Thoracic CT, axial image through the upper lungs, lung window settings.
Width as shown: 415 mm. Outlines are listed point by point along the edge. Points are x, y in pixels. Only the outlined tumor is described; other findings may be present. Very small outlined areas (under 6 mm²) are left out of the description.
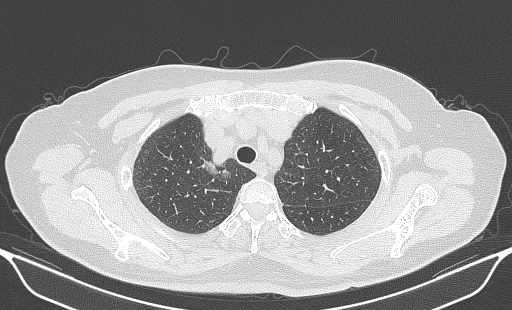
Description: A nodule is seen within the upper right lung; it measures about 27 x 14 mm here. Its edge follows 205,159 210,160 211,163 217,166 220,165 223,169 226,168 231,172 232,174 231,177 228,178 226,182 224,183 221,183 218,180 217,181 214,180 209,173 209,170 207,168 205,169 204,167 203,160.
Conclusion: Concerning for primary lung cancer.